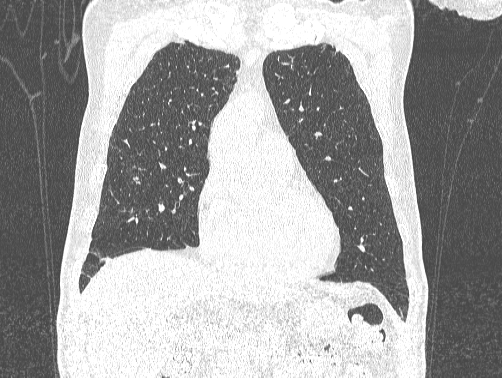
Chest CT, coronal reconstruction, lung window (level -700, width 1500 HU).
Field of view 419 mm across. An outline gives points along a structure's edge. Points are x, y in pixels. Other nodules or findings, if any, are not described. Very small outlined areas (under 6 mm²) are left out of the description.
Description: Nodule within the mid right lung, with aerated lung around it, about 7 x 6 mm in this plane. This plane passes near the tumor's edge. Its outline runs through 134,175 138,176 138,181 132,179 132,176.